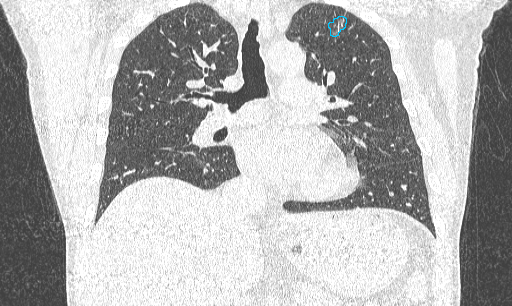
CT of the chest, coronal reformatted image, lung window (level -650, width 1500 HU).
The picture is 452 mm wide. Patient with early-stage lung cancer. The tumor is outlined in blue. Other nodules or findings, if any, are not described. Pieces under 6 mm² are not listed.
{"findings": "There is a nodule within the upper left lung, with aerated lung around it, measuring about 19 x 12 mm on this plane.", "impression": "This is the known early-stage lung cancer."}